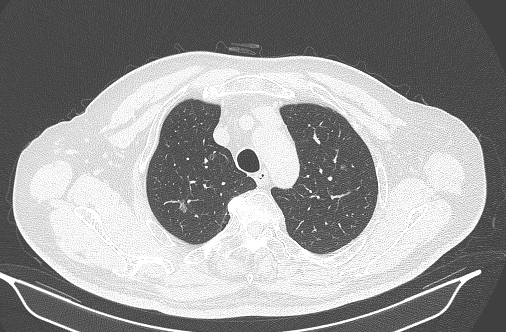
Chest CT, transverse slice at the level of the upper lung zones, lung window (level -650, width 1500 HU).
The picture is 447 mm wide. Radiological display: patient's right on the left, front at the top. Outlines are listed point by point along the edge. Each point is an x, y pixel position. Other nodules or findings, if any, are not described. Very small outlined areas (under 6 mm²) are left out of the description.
Nodule within the upper right lung, with aerated lung around it, about 1.3 x 1.1 cm in this plane. Its outline runs through 182,199 189,203 188,205 189,209 186,212 180,210 179,208 180,206 179,202. Concerning for primary lung cancer.